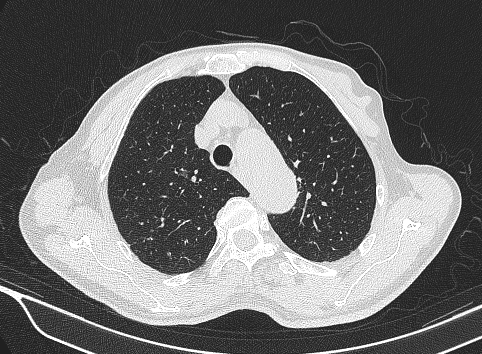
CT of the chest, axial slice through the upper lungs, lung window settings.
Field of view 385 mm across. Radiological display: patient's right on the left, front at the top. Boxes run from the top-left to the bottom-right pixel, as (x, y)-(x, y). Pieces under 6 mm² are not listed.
A nodule is seen in the upper right lung, surrounded by aerated lung; it measures about 12 x 10 mm here. This slice lies near the lower end of the tumor. Location on the image: (177, 165)-(188, 177).